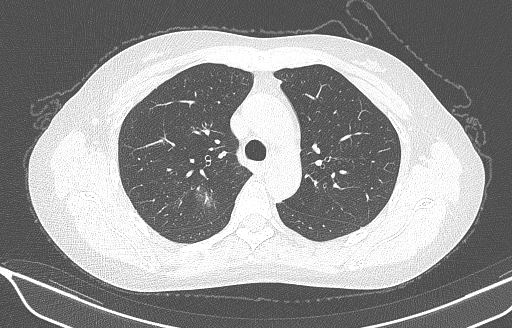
Chest CT, axial image, lung window settings.
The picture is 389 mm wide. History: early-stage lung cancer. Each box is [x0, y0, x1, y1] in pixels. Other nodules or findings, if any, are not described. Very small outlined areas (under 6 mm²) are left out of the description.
Description: This slice shows a nodule in the right lung, toward the back, about 17 by 14 mm. It lies within [195, 186, 213, 206].
IMPRESSION: This is the known early-stage lung cancer.